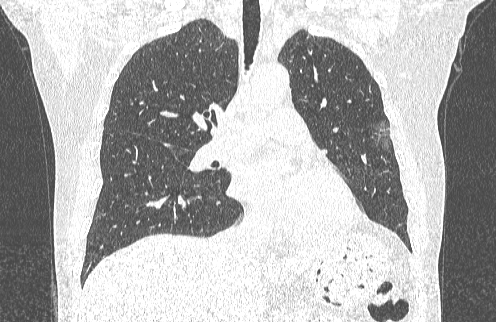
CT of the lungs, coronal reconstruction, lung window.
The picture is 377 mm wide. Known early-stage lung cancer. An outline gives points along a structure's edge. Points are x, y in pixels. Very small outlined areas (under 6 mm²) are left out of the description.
{"findings": "A nodule is seen in the mid left lung; it measures about 24 by 15 mm here.", "position": "379,120 386,120 388,124 387,133 389,138 388,142 389,148 384,150 379,148 377,142 372,139 373,126 377,125.", "impression": "In keeping with the known early-stage lung cancer."}